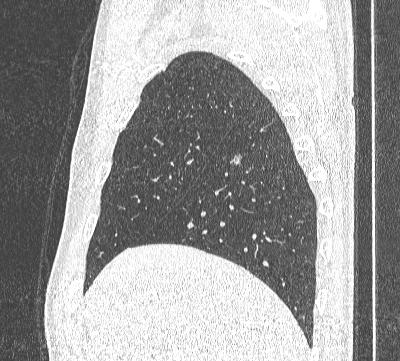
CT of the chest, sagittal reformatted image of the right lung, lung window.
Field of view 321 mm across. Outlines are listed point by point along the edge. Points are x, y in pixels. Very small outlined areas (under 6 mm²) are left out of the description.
On this image: A nodule is seen in the mid right lung, surrounded by aerated lung; it measures about 13 x 10 mm here. Its outline runs through 239,153 242,156 242,163 240,166 237,165 233,166 231,163 231,159 235,154.
Summary: Suspicious for primary lung cancer.